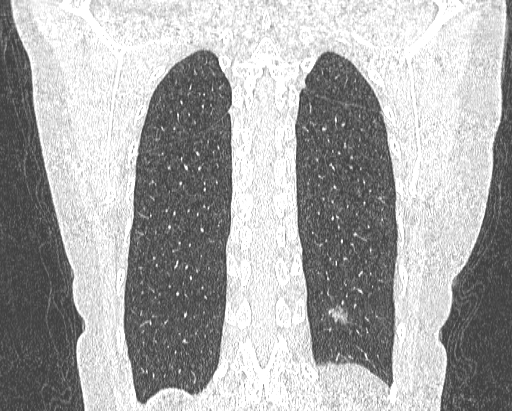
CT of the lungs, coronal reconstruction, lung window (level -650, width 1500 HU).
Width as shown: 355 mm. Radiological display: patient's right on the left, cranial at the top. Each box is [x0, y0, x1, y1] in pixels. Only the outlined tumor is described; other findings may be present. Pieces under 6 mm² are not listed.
FINDINGS: A nodule is seen in the lower left lung, surrounded by aerated lung; it measures about 17 by 12 mm here. Location on the image: [329, 306, 348, 324].
IMPRESSION: Concerning for primary lung cancer.